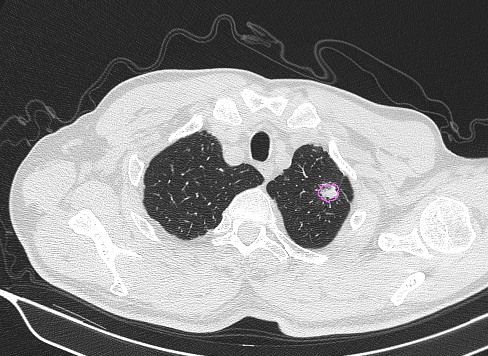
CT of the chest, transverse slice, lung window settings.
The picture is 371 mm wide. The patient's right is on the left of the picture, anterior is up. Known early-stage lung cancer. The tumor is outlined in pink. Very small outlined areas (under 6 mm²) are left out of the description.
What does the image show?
This slice shows a solid nodule in the upper left lung, surrounded by aerated lung, about 15 by 12 mm. This is the known early-stage lung cancer.